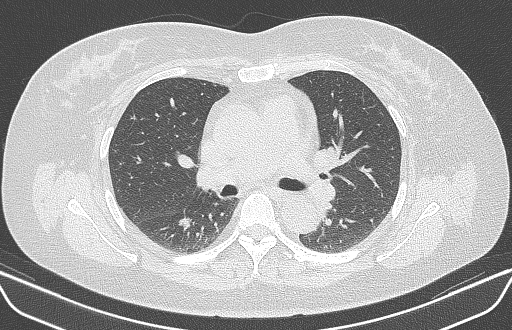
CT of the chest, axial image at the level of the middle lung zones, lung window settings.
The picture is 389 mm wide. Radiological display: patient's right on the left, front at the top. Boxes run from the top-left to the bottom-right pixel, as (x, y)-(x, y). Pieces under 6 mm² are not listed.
Description: This slice shows a nodule within the mid right lung, with aerated lung around it, posteriorly, about 13 by 11 mm. Position: (177, 216)-(193, 230).
Summary: Suspicious for primary lung cancer.